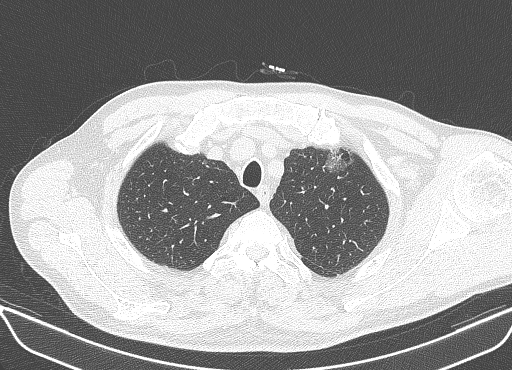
Thoracic CT, axial slice at the level of the upper lung zones, lung window.
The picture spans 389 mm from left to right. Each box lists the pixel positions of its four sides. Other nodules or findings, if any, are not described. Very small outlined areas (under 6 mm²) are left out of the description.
This slice shows a lesion within the upper left lung, toward the front, about 2.5 x 2.2 cm. Location on the image: left=326, top=145, right=354, bottom=174. Suspicious for primary lung cancer.